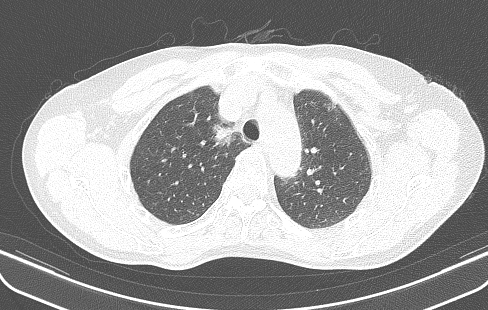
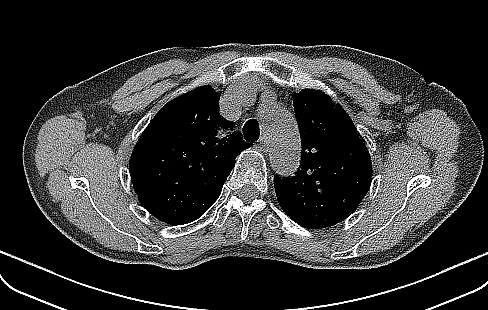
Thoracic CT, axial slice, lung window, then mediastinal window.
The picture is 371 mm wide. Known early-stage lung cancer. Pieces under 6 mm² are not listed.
A nodule is seen in the upper right lung; it measures about 20 by 18 mm here. This is the known early-stage lung cancer.